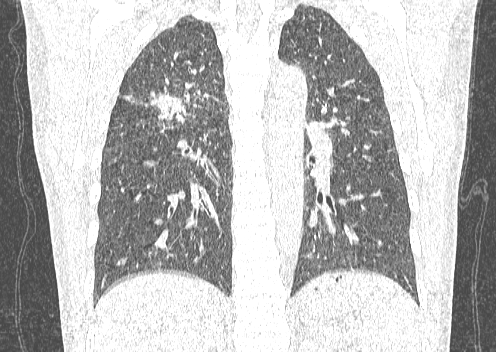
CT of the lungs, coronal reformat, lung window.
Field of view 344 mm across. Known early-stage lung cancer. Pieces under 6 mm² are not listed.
{"findings": "Solid lesion in the right lung, surrounded by aerated lung, about 28 by 19 mm in this plane.", "impression": "In keeping with the known early-stage lung cancer."}